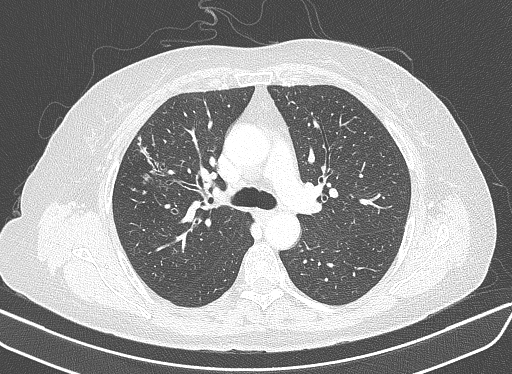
Thoracic CT, transverse slice, lung window settings.
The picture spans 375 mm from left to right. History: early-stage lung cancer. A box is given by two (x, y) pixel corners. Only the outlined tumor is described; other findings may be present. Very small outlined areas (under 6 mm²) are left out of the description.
- Findings: This slice shows a nodule in the right lung, surrounded by aerated lung, about 12 by 11 mm.
- Position: It lies within (144, 171)-(159, 184).
- Impression: This is the known early-stage lung cancer.